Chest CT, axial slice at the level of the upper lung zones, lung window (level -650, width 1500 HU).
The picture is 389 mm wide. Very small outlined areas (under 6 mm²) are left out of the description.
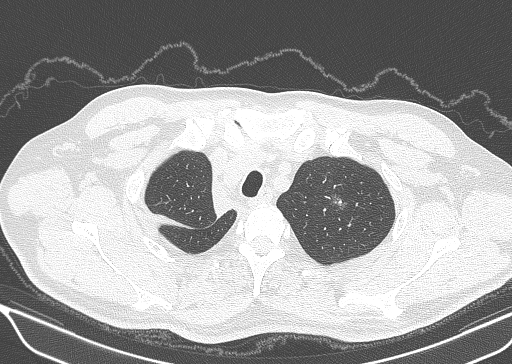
This slice shows a nodule in the upper left lung, surrounded by aerated lung, about 16 by 11 mm. Concerning for primary lung cancer.